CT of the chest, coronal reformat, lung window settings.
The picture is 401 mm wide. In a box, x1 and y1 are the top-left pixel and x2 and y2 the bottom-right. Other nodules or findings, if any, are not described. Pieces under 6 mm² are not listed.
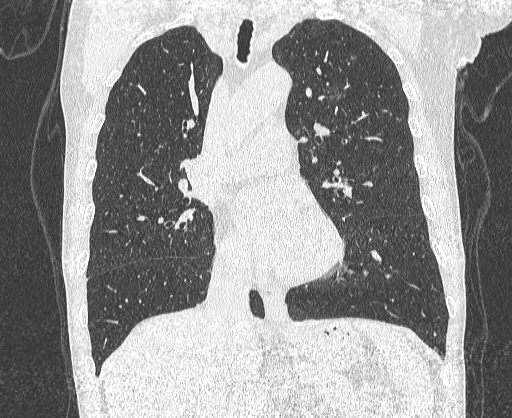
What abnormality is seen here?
This plane shows a pure ground-glass nodule within the upper left lung, with aerated lung around it, about 22 by 20 mm. Concerning for primary lung cancer.
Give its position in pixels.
Position: x1=325 y1=83 x2=347 y2=104.